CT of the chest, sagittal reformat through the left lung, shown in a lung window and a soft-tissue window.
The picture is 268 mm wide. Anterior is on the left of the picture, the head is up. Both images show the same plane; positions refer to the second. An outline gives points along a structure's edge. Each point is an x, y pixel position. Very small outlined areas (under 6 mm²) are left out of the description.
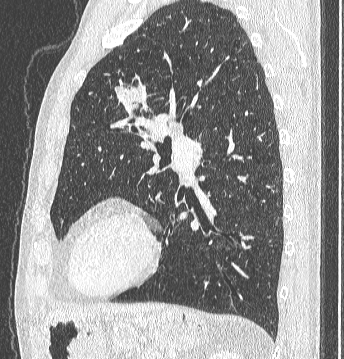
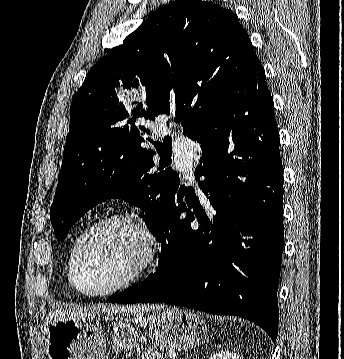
This plane shows a solid nodule in the left lung, toward the front, about 25 x 20 mm. It has a median attenuation of about 65 HU. Outline: 134,87 136,87 140,91 141,104 131,109 132,116 130,117 128,110 125,108 125,104 121,102 119,99 118,92 125,91 126,94 127,91 130,91. Primary lung cancer should be considered.